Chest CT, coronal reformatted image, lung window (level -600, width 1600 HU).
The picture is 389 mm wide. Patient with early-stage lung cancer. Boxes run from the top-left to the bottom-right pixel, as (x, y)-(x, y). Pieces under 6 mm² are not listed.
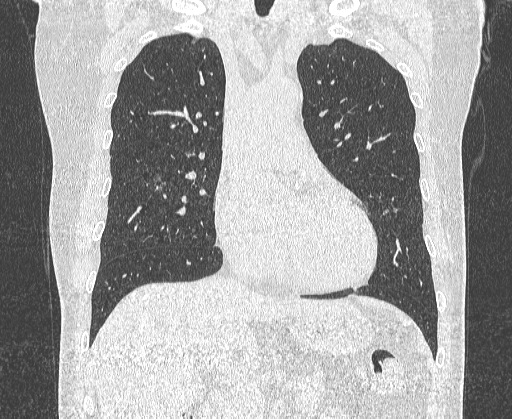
Description: There is a nodule in the mid right lung, surrounded by aerated lung, measuring about 11 by 8 mm on this plane. Only the margin of the tumor lies in this plane. Position: (154, 178)-(163, 191).